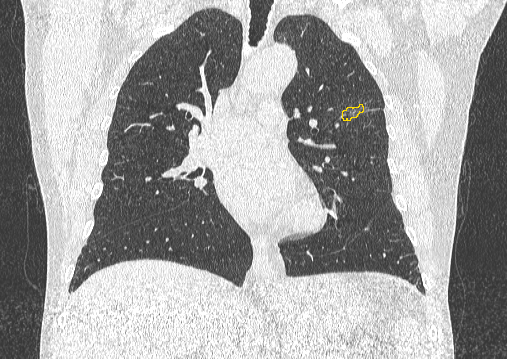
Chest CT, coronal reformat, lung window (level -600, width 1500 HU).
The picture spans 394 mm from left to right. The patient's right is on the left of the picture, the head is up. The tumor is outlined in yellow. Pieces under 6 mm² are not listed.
FINDINGS: A lesion is seen in the left lung, surrounded by aerated lung; it measures about 18 by 9 mm here. This plane passes near the tumor's edge.